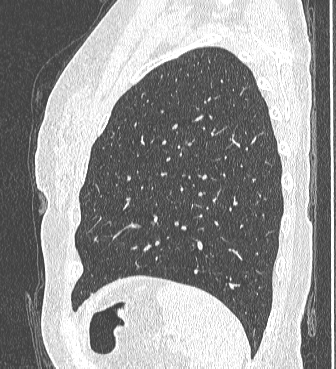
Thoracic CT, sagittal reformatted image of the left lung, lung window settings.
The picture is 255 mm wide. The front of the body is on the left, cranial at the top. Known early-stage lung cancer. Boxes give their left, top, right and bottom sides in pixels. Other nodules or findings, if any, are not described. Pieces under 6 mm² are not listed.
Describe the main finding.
Nodule in the mid left lung, surrounded by aerated lung, about 8 by 6 mm in this plane. This plane passes near the tumor's edge.
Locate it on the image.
Position: left=183, top=140, right=189, bottom=150.